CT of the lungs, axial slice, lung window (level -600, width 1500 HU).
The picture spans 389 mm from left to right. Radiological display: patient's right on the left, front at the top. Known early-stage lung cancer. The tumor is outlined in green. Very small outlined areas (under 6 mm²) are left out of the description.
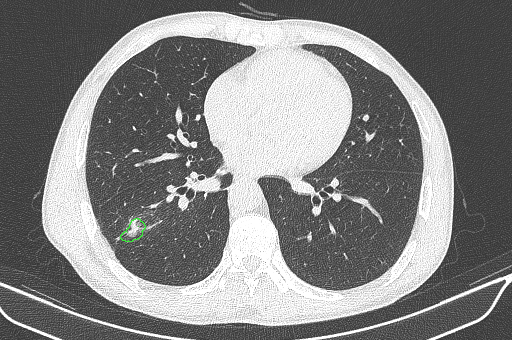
- Findings: There is a lesion in the right lung, surrounded by aerated lung, posteriorly, measuring about 2.0 x 1.4 cm on this slice. This slice lies near the upper end of the tumor.